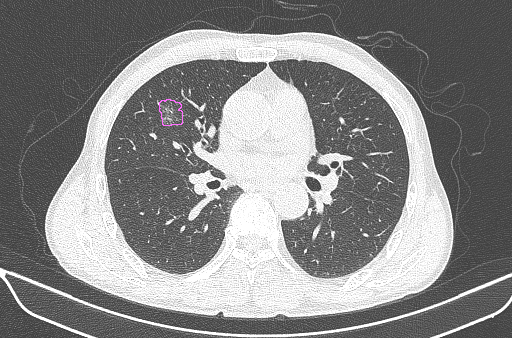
Chest CT, transverse slice, lung window.
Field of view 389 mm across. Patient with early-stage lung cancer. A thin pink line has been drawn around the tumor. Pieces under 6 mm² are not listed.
This slice shows a lesion within the mid right lung, with aerated lung around it, anteriorly, about 22 x 19 mm. This is the known early-stage lung cancer.